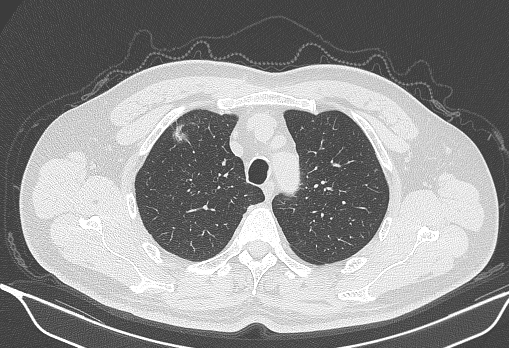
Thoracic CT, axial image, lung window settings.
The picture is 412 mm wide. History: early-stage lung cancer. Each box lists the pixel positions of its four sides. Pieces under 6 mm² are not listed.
This slice shows a nodule in the upper right lung, surrounded by aerated lung, anteriorly, about 1.7 x 1.5 cm. Position: left=171, top=124, right=189, bottom=144. In keeping with the known early-stage lung cancer.